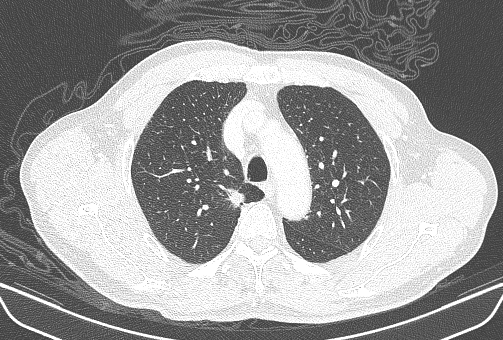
Thoracic CT, axial image through the upper lungs, lung window settings.
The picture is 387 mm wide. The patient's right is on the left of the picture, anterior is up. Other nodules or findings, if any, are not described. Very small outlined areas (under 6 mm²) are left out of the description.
There is a solid nodule within the upper right lung, measuring about 17 x 14 mm on this slice. Concerning for primary lung cancer.